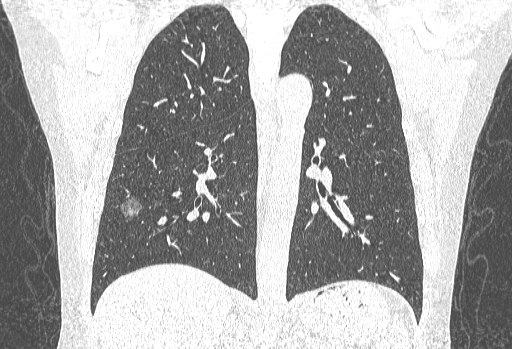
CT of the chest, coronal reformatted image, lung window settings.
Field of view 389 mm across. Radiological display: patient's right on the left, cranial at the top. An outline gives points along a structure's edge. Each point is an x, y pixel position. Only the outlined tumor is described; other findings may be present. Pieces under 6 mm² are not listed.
A nodule is seen within the lower right lung, with aerated lung around it; it measures about 19 by 17 mm here. Its outline runs through (127, 197) (132, 197) (133, 199) (138, 200) (138, 202) (141, 204) (141, 210) (138, 212) (137, 216) (134, 216) (132, 219) (129, 220) (124, 219) (123, 213) (121, 212) (121, 203) (123, 203). Primary lung cancer should be considered.